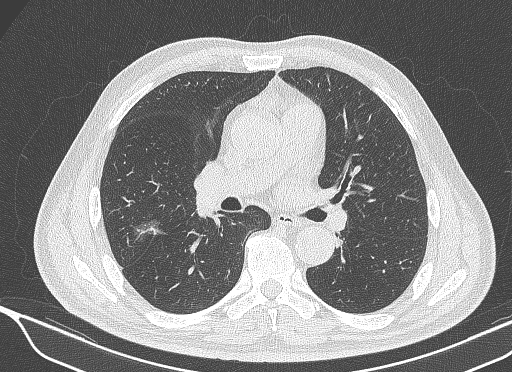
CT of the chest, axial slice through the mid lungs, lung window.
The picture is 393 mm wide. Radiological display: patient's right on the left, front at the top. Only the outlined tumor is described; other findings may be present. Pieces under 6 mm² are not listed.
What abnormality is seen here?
Nodule in the mid right lung, surrounded by aerated lung, about 2.6 x 1.9 cm in this plane. Concerning for primary lung cancer.